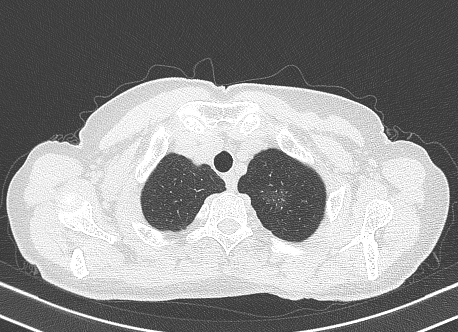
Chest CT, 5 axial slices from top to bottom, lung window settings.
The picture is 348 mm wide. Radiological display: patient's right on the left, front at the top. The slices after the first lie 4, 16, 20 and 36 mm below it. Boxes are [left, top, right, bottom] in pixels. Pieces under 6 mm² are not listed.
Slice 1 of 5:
Mass within the upper left lung, about 32 by 32 mm in this plane.
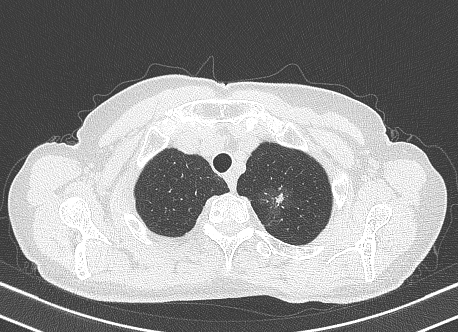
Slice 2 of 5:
At this level it is about 34 x 30 mm.
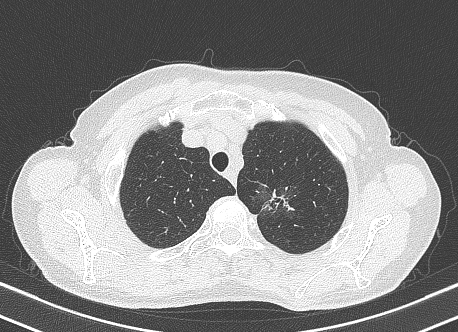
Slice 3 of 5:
The mass measures about 38 x 30 mm here.
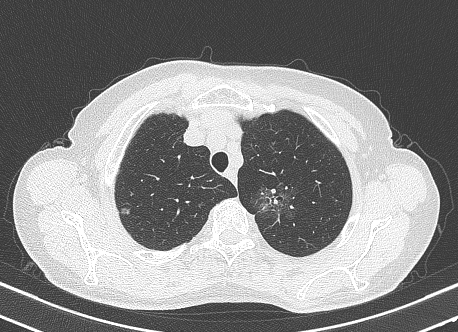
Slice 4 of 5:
It measures about 38 x 32 mm on this slice.
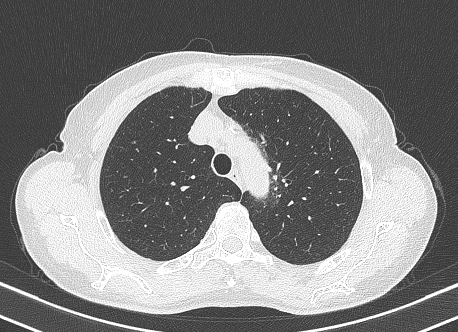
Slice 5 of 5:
Lesion within the upper left lung, with aerated lung around it, about 6 by 6 mm in this plane. This slice lies near the lower end of the tumor. Location on the image: [273, 196, 278, 202].
Conclusion: Mass measuring 38 x 30 mm on its widest slice and 46 mm from top to bottom, volume about 23 mL. Suspicious for primary lung cancer.